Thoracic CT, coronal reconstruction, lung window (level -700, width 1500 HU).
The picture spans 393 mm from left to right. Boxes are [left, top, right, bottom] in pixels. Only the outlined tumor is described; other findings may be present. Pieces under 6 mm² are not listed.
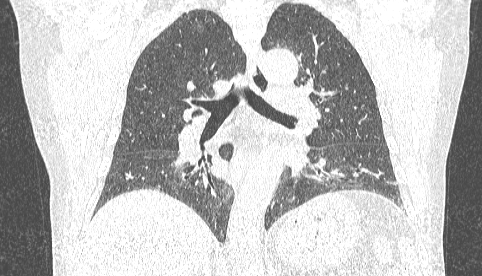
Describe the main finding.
There is a ground-glass nodule in the upper right lung, surrounded by aerated lung, measuring about 15 by 12 mm on this plane. Primary lung cancer should be considered.
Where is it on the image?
It lies within [191, 17, 205, 31].